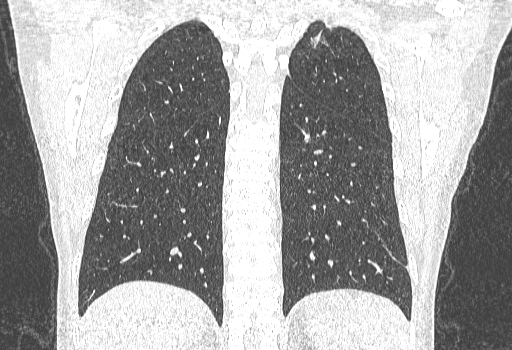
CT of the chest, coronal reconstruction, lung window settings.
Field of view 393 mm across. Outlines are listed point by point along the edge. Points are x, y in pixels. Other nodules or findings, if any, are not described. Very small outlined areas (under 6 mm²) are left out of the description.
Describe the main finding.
This plane shows a nodule within the upper left lung, with aerated lung around it, about 22 by 18 mm. Concerning for primary lung cancer.
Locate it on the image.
Its edge follows 322,27 325,27 326,29 327,27 330,27 331,29 330,33 326,32 324,34 324,37 328,42 328,47 323,47 322,45 319,45 317,49 314,49 308,39 308,36 317,35 321,32.